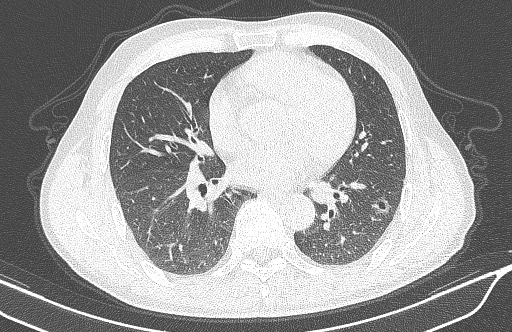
CT of the lungs, axial slice, lung window.
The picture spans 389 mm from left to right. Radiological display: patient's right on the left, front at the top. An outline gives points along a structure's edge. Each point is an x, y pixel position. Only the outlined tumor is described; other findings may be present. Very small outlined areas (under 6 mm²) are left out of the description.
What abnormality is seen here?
A nodule is seen within the lower left lung, with aerated lung around it, toward the back; it measures about 17 x 15 mm here. Primary lung cancer should be considered.
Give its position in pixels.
Its outline runs through 380,197 383,197 388,202 391,209 390,211 381,217 376,217 372,210 373,208 372,205 374,201 378,200.